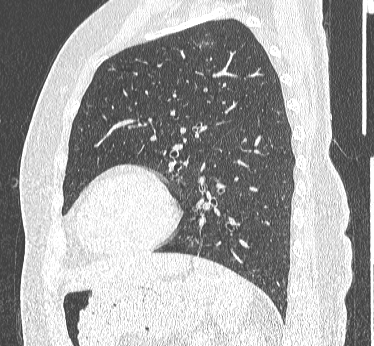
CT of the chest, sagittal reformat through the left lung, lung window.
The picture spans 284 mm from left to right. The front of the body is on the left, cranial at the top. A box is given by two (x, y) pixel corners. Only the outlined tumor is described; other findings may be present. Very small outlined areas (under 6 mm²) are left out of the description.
Findings: There is a ground-glass nodule within the upper left lung, with aerated lung around it, measuring about 1.4 x 1.0 cm on this plane. Location on the image: (198, 39)-(213, 53).
Conclusion: Primary lung cancer should be considered.